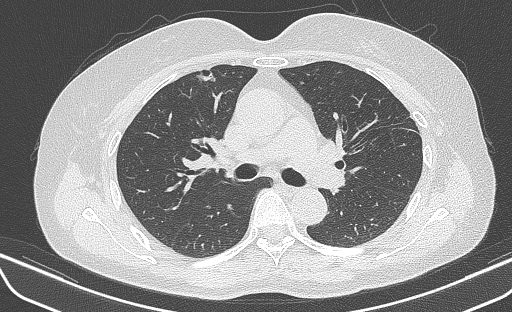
Thoracic CT, transverse slice, lung window.
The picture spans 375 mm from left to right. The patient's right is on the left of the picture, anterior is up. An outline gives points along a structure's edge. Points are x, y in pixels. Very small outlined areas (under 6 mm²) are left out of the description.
- Findings: This slice shows a nodule in the right lung, anteriorly, about 15 by 11 mm.
- Position: (209, 72) (213, 74) (216, 80) (214, 82) (210, 81) (209, 83) (206, 83) (205, 81) (204, 84) (201, 84) (197, 75) (199, 73) (203, 73) (206, 75).
- Impression: Primary lung cancer should be considered.